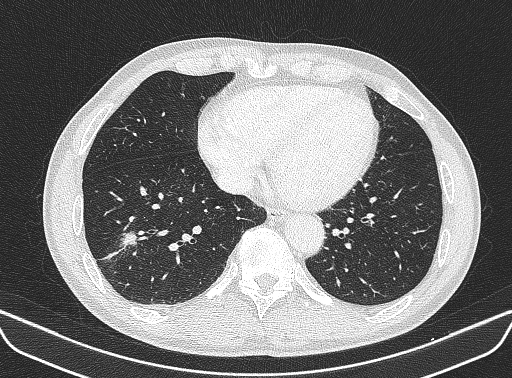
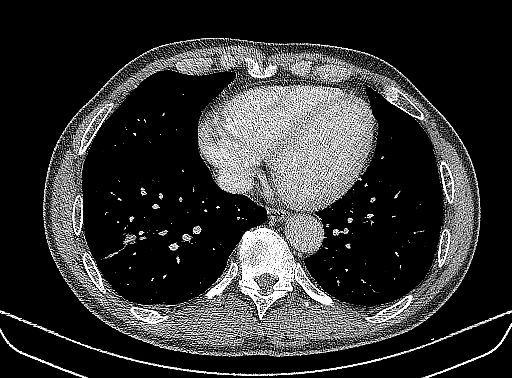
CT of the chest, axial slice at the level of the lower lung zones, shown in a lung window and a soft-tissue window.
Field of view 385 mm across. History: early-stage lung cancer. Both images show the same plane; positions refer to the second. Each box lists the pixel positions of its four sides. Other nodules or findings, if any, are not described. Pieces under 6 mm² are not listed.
Two separate areas of tumor are outlined on this slice. The tumor lies within the lower right lung, with aerated lung around it, toward the back. Part 1 measures about 17 x 16 mm. Part 2 measures about 4 x 3 mm. Part 1. Its bounding box is left=116, top=231, right=136, bottom=249. Part 2. Position: left=124, top=248, right=126, bottom=251. In keeping with the known early-stage lung cancer.